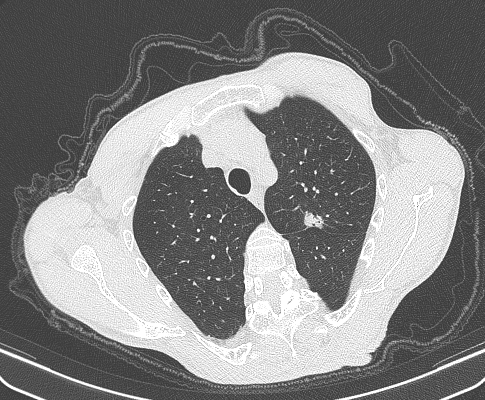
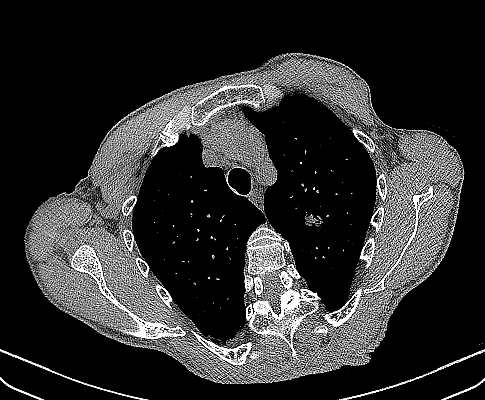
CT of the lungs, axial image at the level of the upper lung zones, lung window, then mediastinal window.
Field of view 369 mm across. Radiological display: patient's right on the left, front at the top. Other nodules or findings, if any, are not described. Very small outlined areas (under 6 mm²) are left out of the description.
{"findings": "A nodule is seen in the upper left lung, surrounded by aerated lung; it measures about 18 x 16 mm here.", "impression": "Concerning for primary lung cancer."}